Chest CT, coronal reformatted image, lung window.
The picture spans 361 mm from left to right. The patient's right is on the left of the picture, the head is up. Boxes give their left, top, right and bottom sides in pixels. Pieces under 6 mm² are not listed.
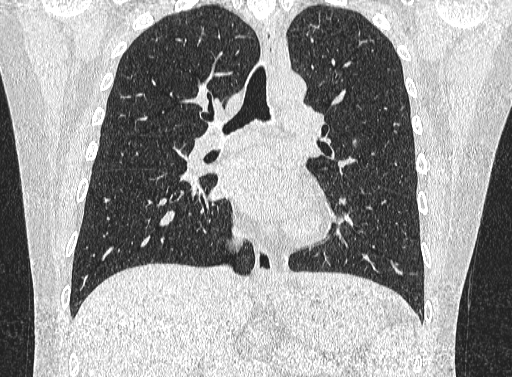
- Findings: A nodule is seen within the upper left lung, with aerated lung around it; it measures about 10 x 7 mm here.
- Position: Its bounding box is left=307, top=27, right=318, bottom=36.
- Impression: Suspicious for primary lung cancer.